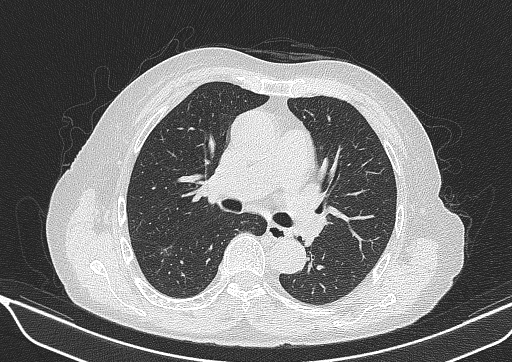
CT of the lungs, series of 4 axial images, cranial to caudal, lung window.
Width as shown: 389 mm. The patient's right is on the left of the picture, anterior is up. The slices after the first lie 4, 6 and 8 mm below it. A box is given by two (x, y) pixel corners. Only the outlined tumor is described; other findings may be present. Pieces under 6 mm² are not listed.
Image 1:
There is a nodule in the mid right lung, surrounded by aerated lung, toward the back, measuring about 12 x 9 mm on this slice. The tumor is larger on the slices below. Location on the image: (158, 246)-(171, 256).
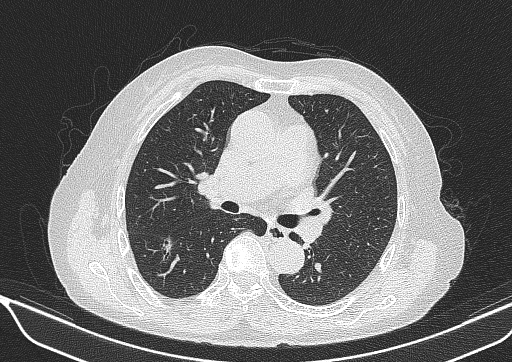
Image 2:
The nodule measures about 23 by 12 mm here.
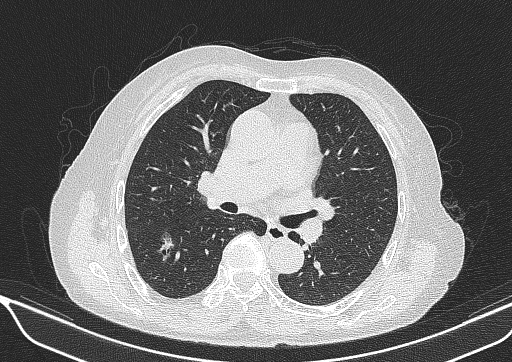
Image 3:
It measures about 26 x 16 mm on this slice.
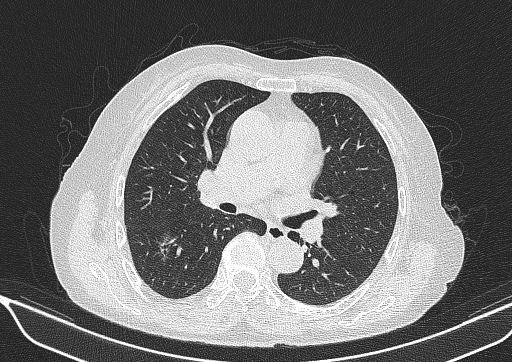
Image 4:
At this level it is about 26 by 18 mm.
IMPRESSION: Nodule measuring 2.6 x 1.8 cm on its widest slice and 16 mm from top to bottom, volume about 2.2 mL. Concerning for primary lung cancer.